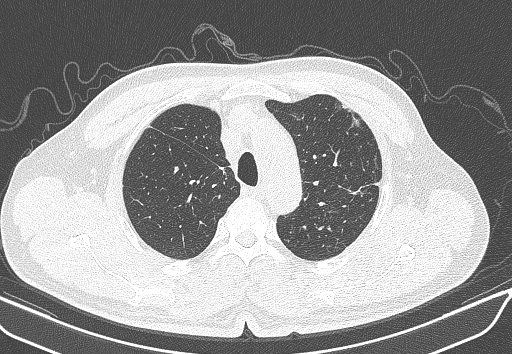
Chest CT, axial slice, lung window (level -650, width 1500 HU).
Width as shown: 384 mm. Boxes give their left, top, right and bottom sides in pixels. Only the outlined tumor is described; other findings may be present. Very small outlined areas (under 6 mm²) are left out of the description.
On this image: Two separate areas of tumor are outlined on this slice. The tumor lies in the upper left lung, anteriorly. Part 1 measures about 9 x 8 mm. Part 2 measures about 6 by 4 mm. Part 1. Position: left=351, top=117, right=361, bottom=128. Part 2. It lies within left=345, top=114, right=352, bottom=120.
Summary: Concerning for primary lung cancer.